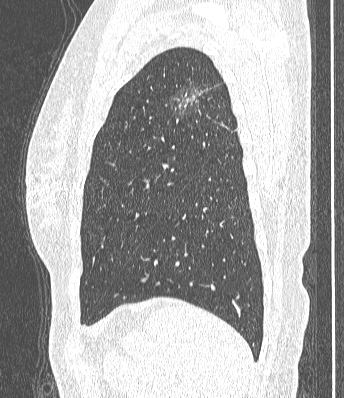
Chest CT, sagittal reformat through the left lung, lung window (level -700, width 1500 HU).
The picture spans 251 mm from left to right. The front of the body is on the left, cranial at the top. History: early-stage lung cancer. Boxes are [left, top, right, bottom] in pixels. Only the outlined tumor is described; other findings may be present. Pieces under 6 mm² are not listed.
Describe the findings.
This plane shows a mass in the upper left lung, surrounded by aerated lung, about 36 x 24 mm. In keeping with the known early-stage lung cancer.
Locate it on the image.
Its bounding box is [171, 80, 212, 118].